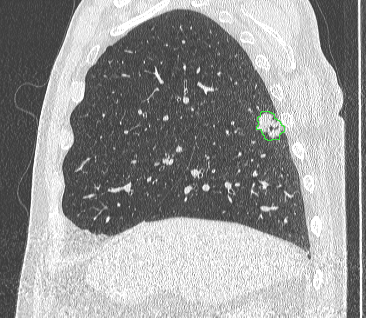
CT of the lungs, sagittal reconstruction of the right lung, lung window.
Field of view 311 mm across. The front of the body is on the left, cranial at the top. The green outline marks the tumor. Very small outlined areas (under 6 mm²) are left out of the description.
Solid lesion within the mid right lung, posteriorly, about 2.7 x 2.0 cm in this plane. Suspicious for primary lung cancer.